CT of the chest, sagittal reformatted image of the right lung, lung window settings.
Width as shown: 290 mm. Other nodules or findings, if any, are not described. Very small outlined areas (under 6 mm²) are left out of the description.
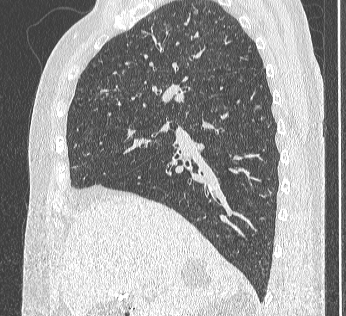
A nodule is seen within the upper right lung, with aerated lung around it, posteriorly; it measures about 19 x 14 mm here. This plane passes near the tumor's edge.